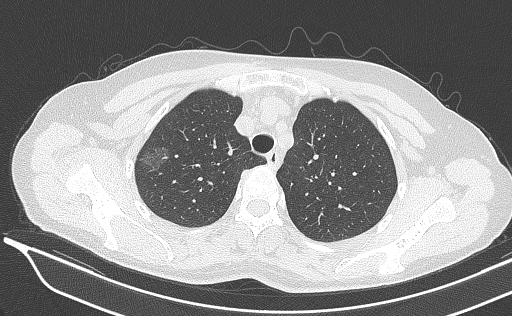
CT of the chest, axial image, lung window.
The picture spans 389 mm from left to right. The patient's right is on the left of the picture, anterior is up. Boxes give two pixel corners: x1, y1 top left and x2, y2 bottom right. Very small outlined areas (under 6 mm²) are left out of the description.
On this image: This slice shows a nodule in the upper right lung, surrounded by aerated lung, about 24 x 18 mm. Location on the image: x1=142 y1=148 x2=170 y2=173.
Summary: Suspicious for primary lung cancer.